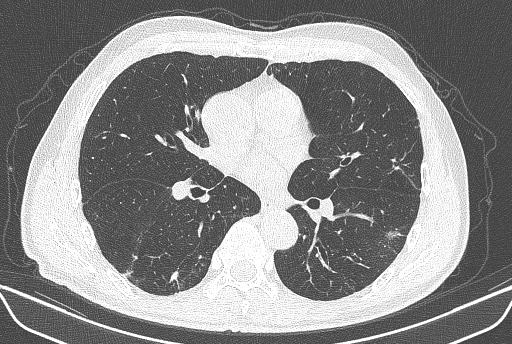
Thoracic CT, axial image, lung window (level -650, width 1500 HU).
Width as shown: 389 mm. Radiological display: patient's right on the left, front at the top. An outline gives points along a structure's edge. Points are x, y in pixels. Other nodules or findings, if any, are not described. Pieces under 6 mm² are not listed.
Description: This slice shows a nodule in the mid left lung, surrounded by aerated lung, posteriorly, about 11 by 7 mm. This slice lies near the lower end of the tumor. Its outline runs through (390, 231) (394, 232) (397, 231) (399, 234) (396, 237) (394, 236) (393, 239) (386, 238) (387, 232).